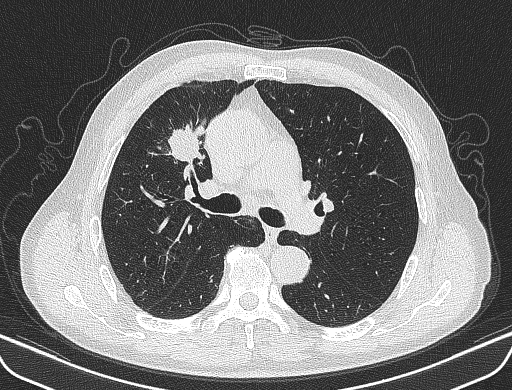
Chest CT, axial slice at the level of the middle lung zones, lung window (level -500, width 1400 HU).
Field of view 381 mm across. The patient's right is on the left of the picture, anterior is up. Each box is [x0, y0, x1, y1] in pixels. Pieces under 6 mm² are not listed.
FINDINGS: This slice shows a solid lesion within the mid right lung, anteriorly, about 29 x 28 mm. Position: [164, 129, 199, 164].
IMPRESSION: Primary lung cancer should be considered.